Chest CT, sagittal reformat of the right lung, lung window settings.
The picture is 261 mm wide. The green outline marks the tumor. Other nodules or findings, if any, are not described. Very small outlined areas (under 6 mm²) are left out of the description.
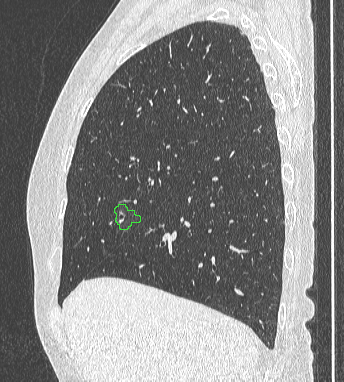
FINDINGS: A nodule is seen within the right lung, with aerated lung around it; it measures about 2.1 x 1.8 cm here.
IMPRESSION: Concerning for primary lung cancer.